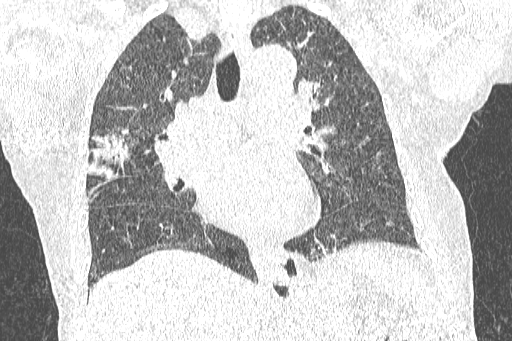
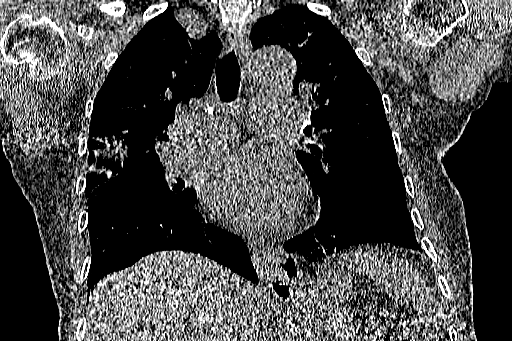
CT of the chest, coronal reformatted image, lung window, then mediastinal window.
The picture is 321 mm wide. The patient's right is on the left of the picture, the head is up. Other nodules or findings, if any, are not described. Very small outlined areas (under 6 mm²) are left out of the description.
Solid nodule within the mid right lung, about 24 by 21 mm in this plane. Suspicious for primary lung cancer.